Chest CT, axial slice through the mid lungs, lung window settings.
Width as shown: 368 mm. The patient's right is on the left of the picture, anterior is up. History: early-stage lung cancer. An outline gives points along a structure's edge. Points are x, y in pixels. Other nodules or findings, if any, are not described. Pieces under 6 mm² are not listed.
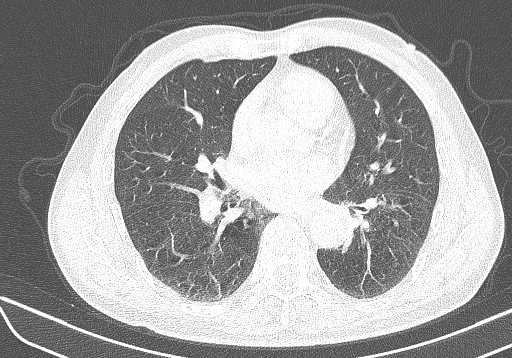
On this image: Lesion within the mid left lung, about 19 x 11 mm in this plane. This slice lies near the lower end of the tumor. Its edge follows 348,209 353,211 355,214 360,213 364,216 366,223 363,227 358,228 354,225 351,220 348,221 344,219 343,213.